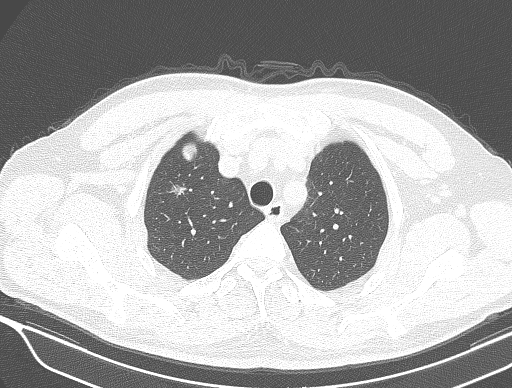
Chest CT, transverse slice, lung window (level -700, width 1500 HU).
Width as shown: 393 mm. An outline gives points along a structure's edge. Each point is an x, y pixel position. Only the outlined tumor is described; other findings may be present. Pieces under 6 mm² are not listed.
Findings: This slice shows a nodule in the upper right lung, surrounded by aerated lung, about 12 by 10 mm. Outline: 178,184 185,186 184,192 181,196 176,196 174,194 175,191 171,188 173,185 176,187.
Summary: Concerning for primary lung cancer.